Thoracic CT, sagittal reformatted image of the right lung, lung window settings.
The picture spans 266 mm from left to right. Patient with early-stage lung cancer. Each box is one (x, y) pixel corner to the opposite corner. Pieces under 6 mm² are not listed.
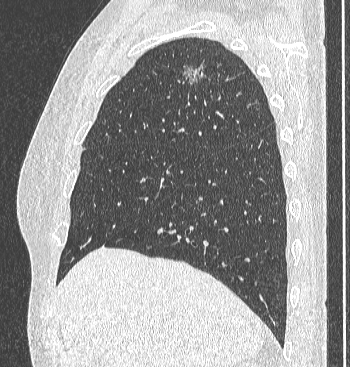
On this image: A nodule is seen within the right lung, with aerated lung around it; it measures about 19 x 18 mm here. Position: (183, 63) to (206, 83).
Summary: In keeping with the known early-stage lung cancer.